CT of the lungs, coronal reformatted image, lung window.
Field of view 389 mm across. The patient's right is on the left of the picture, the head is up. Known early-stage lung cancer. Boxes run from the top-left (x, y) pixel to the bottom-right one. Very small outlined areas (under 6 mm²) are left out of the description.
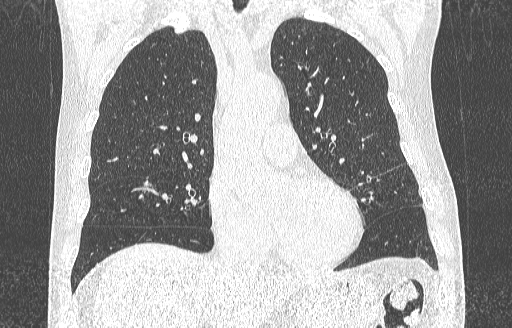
- Findings: A nodule is seen within the right lung, with aerated lung around it; it measures about 15 x 12 mm here.
- Position: (141, 178) to (155, 196).
- Impression: This is the known early-stage lung cancer.